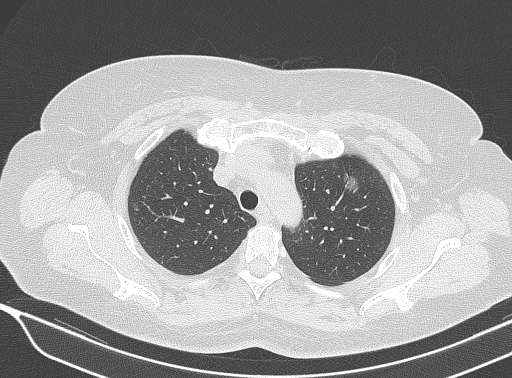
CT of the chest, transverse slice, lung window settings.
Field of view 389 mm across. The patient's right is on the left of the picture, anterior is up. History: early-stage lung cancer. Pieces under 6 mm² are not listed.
A nodule is seen in the upper left lung, surrounded by aerated lung; it measures about 1.5 x 1.2 cm here. In keeping with the known early-stage lung cancer.